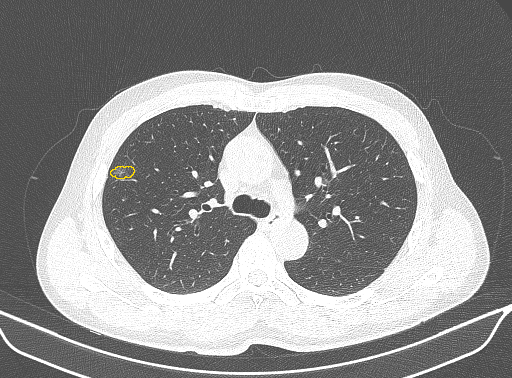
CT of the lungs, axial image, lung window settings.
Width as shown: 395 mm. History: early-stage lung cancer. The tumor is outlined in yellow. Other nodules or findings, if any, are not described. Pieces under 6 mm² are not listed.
Description: There is a nodule within the right lung, with aerated lung around it, measuring about 18 x 9 mm on this slice.
Summary: This is the known early-stage lung cancer.